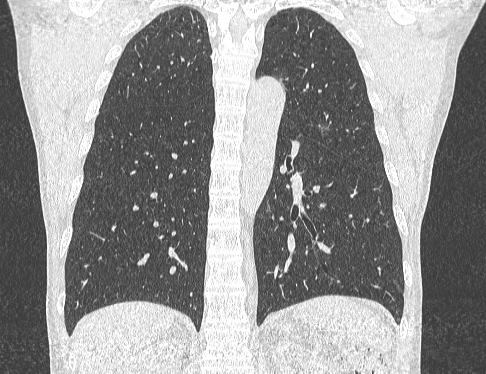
CT of the chest, coronal reformatted image, lung window settings.
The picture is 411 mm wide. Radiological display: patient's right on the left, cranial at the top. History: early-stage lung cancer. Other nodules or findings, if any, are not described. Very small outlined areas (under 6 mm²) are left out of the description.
{"findings": "Nodule in the mid left lung, surrounded by aerated lung, about 16 x 13 mm in this plane.", "impression": "This is the known early-stage lung cancer."}